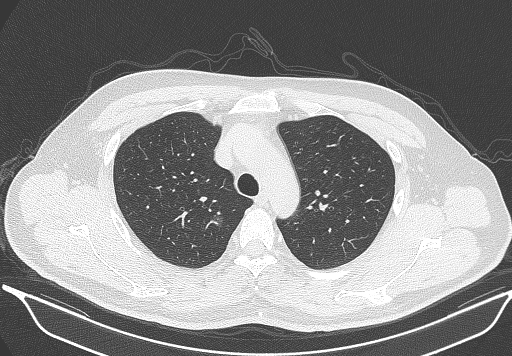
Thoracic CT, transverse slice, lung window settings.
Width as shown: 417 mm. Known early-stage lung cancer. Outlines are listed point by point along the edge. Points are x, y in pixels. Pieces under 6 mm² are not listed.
Description: Nodule in the upper right lung, about 11 x 9 mm in this plane. Its outline runs through 216,215 222,217 223,219 222,224 217,225 212,223 211,220.
IMPRESSION: In keeping with the known early-stage lung cancer.